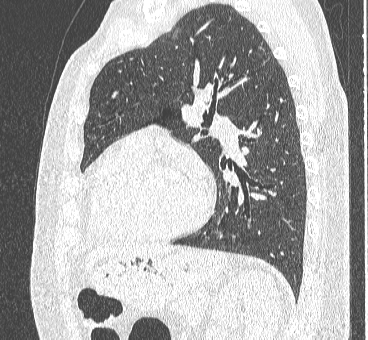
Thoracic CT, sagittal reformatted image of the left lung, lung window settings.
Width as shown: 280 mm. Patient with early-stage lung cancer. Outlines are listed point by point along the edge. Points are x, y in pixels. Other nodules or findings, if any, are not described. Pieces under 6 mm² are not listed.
- Findings: There is a ground-glass nodule in the upper left lung, surrounded by aerated lung, measuring about 14 by 11 mm on this plane.
- Position: Its edge follows (176, 29) (182, 30) (181, 44) (178, 46) (174, 42) (171, 44) (168, 41) (169, 38) (172, 36) (172, 33).
- Impression: In keeping with the known early-stage lung cancer.